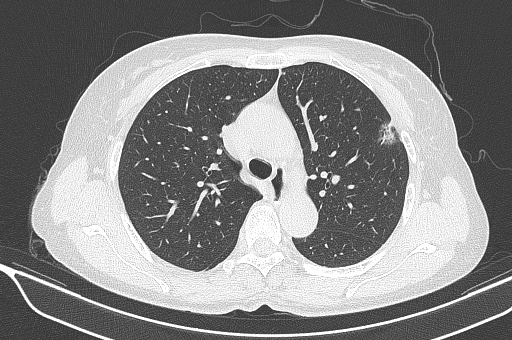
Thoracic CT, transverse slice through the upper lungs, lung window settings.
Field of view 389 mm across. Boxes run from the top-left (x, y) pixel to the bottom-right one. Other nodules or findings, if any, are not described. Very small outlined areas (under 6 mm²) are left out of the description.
Description: There is a nodule in the upper left lung, measuring about 21 x 20 mm on this slice. Location on the image: (377, 122) to (400, 145).
IMPRESSION: Primary lung cancer should be considered.